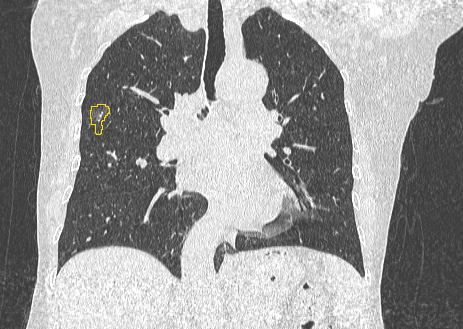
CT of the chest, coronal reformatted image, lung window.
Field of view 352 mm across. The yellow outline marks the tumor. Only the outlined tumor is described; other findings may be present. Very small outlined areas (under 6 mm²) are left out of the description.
There is a nodule within the mid right lung, with aerated lung around it, measuring about 23 by 14 mm on this plane. Concerning for primary lung cancer.